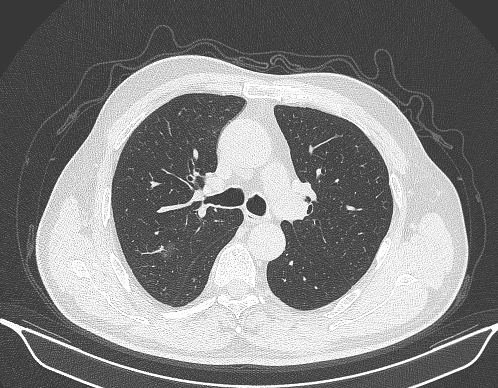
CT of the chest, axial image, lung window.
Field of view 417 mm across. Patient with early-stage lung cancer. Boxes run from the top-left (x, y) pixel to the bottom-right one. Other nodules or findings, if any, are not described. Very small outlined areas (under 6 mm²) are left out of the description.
FINDINGS: A nodule is seen in the right lung, surrounded by aerated lung, posteriorly; it measures about 16 x 13 mm here. Position: (161, 243) to (176, 259).
Conclusion: In keeping with the known early-stage lung cancer.